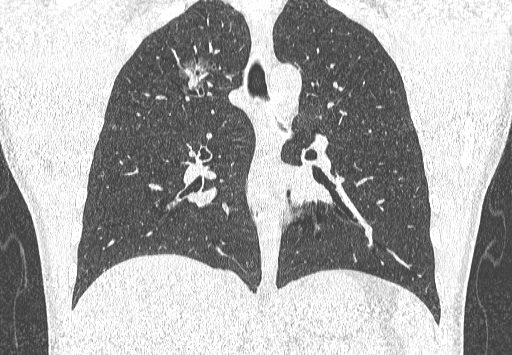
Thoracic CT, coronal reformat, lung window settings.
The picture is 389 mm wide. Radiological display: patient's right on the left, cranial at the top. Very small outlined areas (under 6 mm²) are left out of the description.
Findings: There is a nodule within the upper right lung, with aerated lung around it, measuring about 27 x 25 mm on this plane.
Conclusion: Suspicious for primary lung cancer.